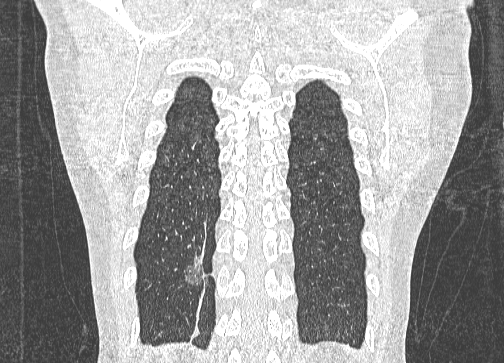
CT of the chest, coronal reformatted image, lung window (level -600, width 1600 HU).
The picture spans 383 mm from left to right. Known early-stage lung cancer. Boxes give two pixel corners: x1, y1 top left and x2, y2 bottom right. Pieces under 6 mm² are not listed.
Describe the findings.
Nodule in the lower right lung, surrounded by aerated lung, about 2.6 x 1.9 cm in this plane. In keeping with the known early-stage lung cancer.
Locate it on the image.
Location on the image: x1=185 y1=255 x2=208 y2=285.